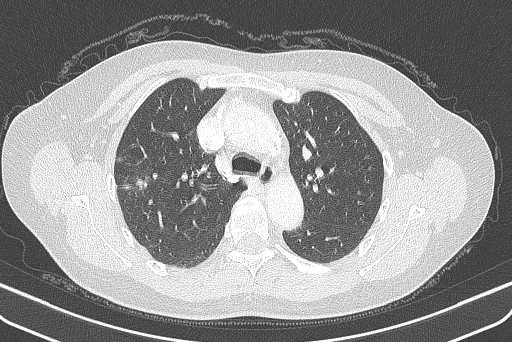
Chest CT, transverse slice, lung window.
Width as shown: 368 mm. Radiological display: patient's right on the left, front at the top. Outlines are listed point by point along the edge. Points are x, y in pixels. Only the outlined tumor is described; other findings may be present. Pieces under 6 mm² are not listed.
On this image: Nodule in the right lung, surrounded by aerated lung, about 1.2 x 1.1 cm in this plane. This slice lies near the upper end of the tumor. Outline: (140, 175) (143, 175) (145, 177) (147, 176) (150, 178) (150, 184) (148, 184) (143, 190) (140, 189) (137, 185) (137, 181).